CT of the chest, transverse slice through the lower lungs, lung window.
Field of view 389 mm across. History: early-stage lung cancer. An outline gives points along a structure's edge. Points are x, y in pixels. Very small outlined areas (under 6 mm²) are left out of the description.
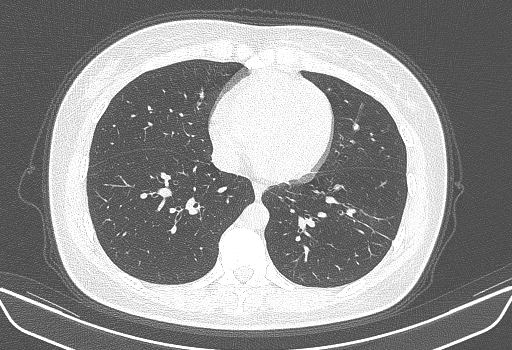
Nodule in the lower left lung, surrounded by aerated lung, posteriorly, about 8 by 5 mm in this plane. The tumor is larger on the slices above. Its edge follows 371,217 373,217 375,220 373,222 368,223 366,220.